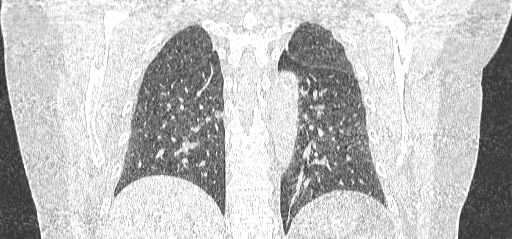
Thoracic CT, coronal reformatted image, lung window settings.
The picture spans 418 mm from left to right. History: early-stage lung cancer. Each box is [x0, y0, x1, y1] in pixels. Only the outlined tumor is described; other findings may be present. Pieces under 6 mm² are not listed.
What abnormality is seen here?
A nodule is seen in the mid right lung; it measures about 11 x 9 mm here. In keeping with the known early-stage lung cancer.
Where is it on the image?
Its bounding box is [214, 108, 224, 120].